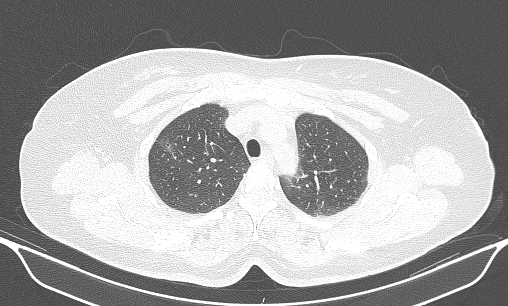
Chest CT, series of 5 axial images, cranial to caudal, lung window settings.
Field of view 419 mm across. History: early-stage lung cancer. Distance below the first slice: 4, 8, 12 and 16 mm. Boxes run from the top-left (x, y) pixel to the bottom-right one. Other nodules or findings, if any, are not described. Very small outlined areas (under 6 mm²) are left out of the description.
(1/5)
A nodule is seen within the upper right lung, with aerated lung around it; it measures about 17 by 9 mm here. This slice lies near the upper end of the tumor. Location on the image: (164, 140) to (175, 159).
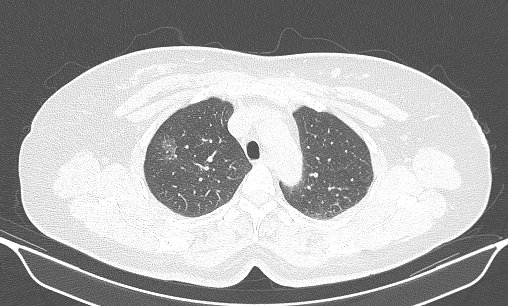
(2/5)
It measures about 2.1 x 1.3 cm on this slice. Location on the image: (162, 138) to (177, 161).
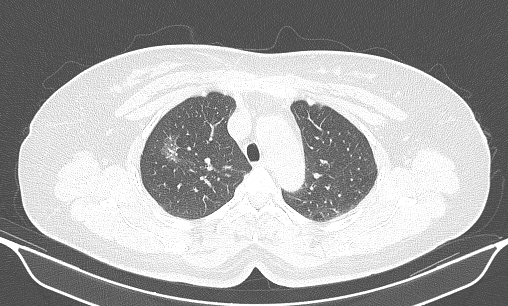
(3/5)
The nodule measures about 25 by 17 mm here. Its bounding box is (161, 137) to (183, 164).
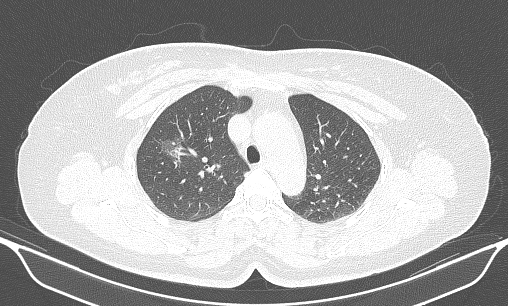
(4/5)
At this level it is about 26 x 23 mm. Its bounding box is (161, 136) to (187, 163).
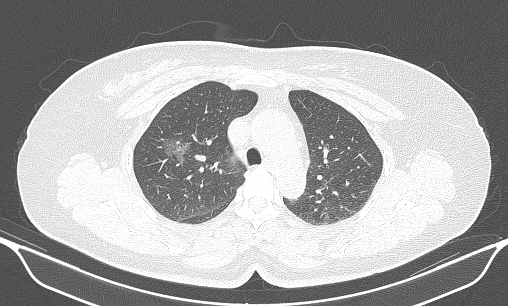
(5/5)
At this level it is about 24 by 23 mm. Position: (163, 136) to (190, 163).
Impression: Nodule measuring 26 x 23 mm on its widest slice and 26 mm from top to bottom, volume about 5.9 mL. In keeping with the known early-stage lung cancer.